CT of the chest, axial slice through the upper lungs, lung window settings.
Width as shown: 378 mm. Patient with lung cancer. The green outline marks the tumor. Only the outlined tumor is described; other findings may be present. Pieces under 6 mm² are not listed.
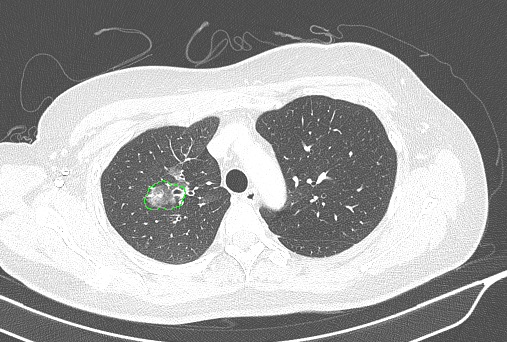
There is a mass in the upper right lung, surrounded by aerated lung, measuring about 3.1 x 2.2 cm on this slice. This slice lies near the lower end of the tumor.